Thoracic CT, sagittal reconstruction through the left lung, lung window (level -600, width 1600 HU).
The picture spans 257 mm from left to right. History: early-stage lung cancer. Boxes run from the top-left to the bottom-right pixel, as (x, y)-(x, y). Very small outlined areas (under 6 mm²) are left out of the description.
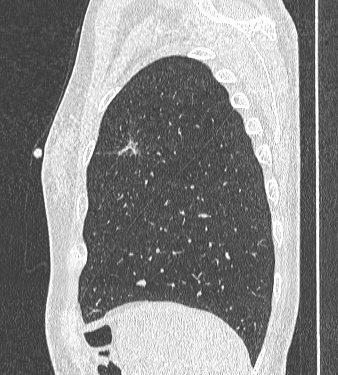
- Findings: This plane shows a lesion within the mid left lung, with aerated lung around it, about 14 by 13 mm. Only the margin of the tumor lies in this plane.
- Position: (124, 138)-(139, 154).